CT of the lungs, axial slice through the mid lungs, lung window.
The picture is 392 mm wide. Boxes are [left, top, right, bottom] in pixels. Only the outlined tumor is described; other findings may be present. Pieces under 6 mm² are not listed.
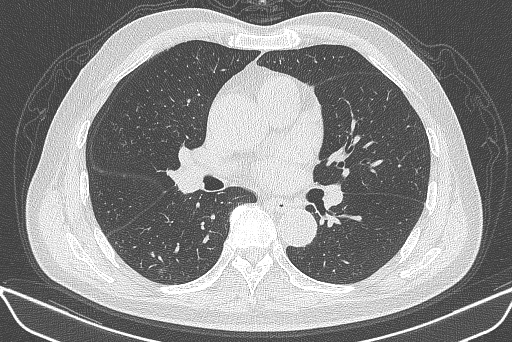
Findings: This slice shows a nodule in the mid right lung, surrounded by aerated lung, toward the back, about 11 by 9 mm. Its bounding box is [158, 263, 167, 276].
Impression: Primary lung cancer should be considered.